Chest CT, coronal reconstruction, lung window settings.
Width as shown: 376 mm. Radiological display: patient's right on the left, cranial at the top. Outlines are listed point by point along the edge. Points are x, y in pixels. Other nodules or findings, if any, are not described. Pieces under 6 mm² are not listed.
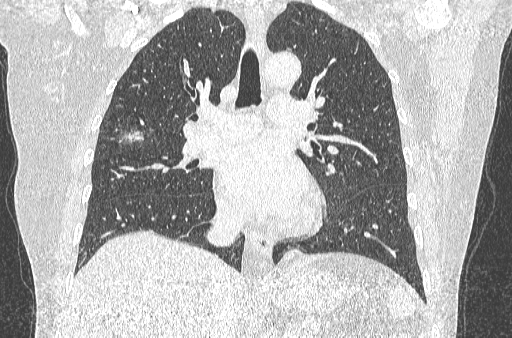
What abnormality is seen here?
This plane shows a nodule in the mid right lung, surrounded by aerated lung, about 22 by 16 mm. Concerning for primary lung cancer.
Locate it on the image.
Its outline runs through (131, 127) (133, 129) (135, 127) (137, 127) (138, 129) (145, 129) (146, 131) (145, 141) (141, 143) (134, 142) (132, 146) (124, 146) (124, 144) (120, 142) (119, 139) (121, 131) (122, 129) (129, 129).